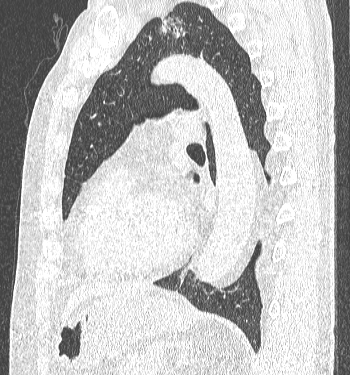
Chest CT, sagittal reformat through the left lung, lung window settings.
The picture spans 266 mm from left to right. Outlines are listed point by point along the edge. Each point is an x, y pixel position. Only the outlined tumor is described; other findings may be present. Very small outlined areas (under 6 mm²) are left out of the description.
This plane shows a nodule in the upper left lung, surrounded by aerated lung, about 26 x 20 mm. Its outline runs through (172, 14) (173, 16) (174, 14) (179, 14) (179, 16) (182, 17) (183, 20) (186, 22) (190, 22) (190, 28) (186, 30) (182, 37) (176, 38) (160, 35) (161, 20) (164, 17) (168, 20). Suspicious for primary lung cancer.